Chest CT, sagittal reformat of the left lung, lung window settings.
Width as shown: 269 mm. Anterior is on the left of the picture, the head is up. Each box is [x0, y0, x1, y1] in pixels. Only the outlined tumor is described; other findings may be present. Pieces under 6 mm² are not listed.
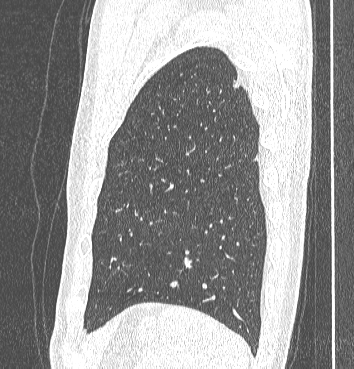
A nodule is seen in the upper left lung, posteriorly; it measures about 10 x 6 mm here. Its bounding box is [233, 78, 240, 90]. Concerning for primary lung cancer.